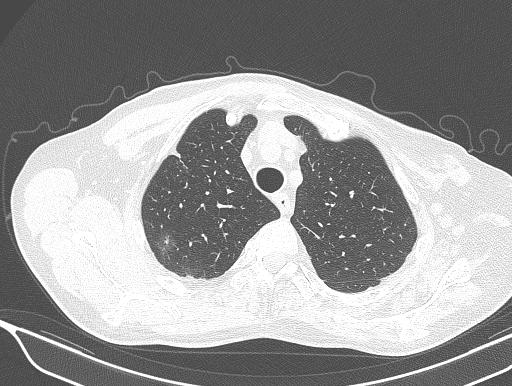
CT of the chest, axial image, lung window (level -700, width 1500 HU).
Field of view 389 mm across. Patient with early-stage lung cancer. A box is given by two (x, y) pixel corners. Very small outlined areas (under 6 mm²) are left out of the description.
This slice shows a nodule in the upper right lung, surrounded by aerated lung, toward the back, about 17 x 13 mm. Position: (158, 231)-(174, 252). This is the known early-stage lung cancer.